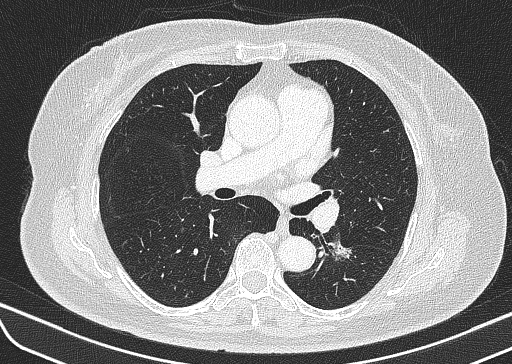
Chest CT, axial image, lung window settings.
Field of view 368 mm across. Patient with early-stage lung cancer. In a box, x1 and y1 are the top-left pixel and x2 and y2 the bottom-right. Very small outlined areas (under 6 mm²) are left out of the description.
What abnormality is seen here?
Nodule in the mid left lung, surrounded by aerated lung, posteriorly, about 19 x 18 mm in this plane. In keeping with the known early-stage lung cancer.
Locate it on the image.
Location on the image: x1=327 y1=236 x2=351 y2=261.